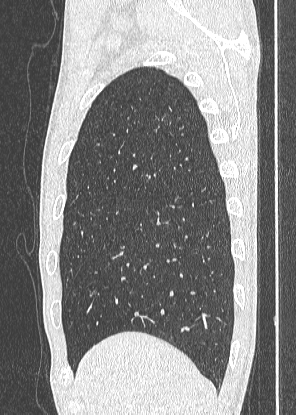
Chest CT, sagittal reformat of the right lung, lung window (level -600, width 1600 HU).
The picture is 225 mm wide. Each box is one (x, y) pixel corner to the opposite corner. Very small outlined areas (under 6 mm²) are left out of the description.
On this image: There is a nodule within the lower right lung, with aerated lung around it, toward the front, measuring about 1.0 x 1.0 cm on this plane. Its bounding box is (85, 284) to (97, 295).
Impression: Suspicious for primary lung cancer.